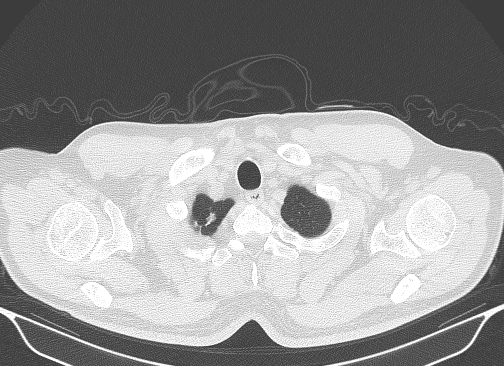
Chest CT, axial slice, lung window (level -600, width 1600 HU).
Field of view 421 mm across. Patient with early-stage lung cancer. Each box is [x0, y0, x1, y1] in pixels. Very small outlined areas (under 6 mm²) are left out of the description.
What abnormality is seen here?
The outlined tumor is cut in two separate parts on this slice. The tumor lies in the upper right lung, surrounded by aerated lung. Part 1 measures about 13 x 8 mm. Part 2 measures about 8 by 7 mm. This is the known early-stage lung cancer.
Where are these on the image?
Part 1. It lies within [205, 212, 215, 225]. Part 2. Location on the image: [194, 220, 201, 228].